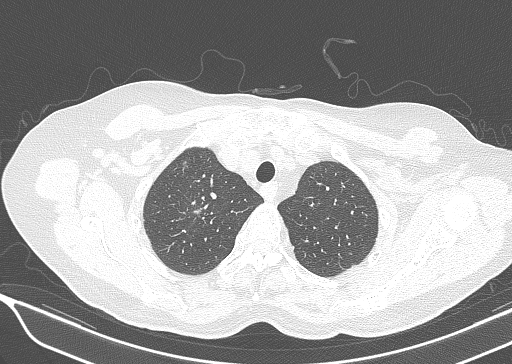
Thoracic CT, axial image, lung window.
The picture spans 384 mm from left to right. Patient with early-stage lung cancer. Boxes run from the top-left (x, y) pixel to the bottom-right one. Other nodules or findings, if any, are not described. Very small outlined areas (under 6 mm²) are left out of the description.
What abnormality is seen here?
Lesion in the upper right lung, surrounded by aerated lung, about 11 by 8 mm in this plane. This slice lies near the lower end of the tumor.
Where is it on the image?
Location on the image: (189, 210) to (201, 221).